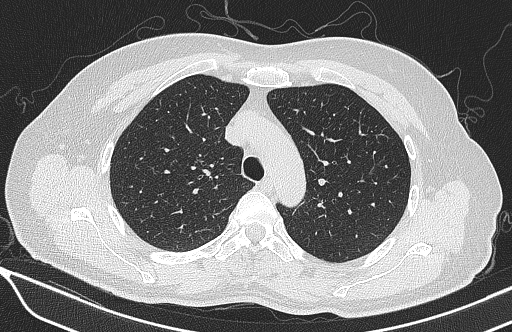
CT of the chest, series of 4 axial images, cranial to caudal, lung window (level -500, width 1400 HU).
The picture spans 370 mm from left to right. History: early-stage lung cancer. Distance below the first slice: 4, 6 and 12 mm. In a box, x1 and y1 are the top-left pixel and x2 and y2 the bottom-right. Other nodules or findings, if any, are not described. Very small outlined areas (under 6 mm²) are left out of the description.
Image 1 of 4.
There is a nodule in the upper left lung, surrounded by aerated lung, measuring about 13 by 6 mm on this slice. The tumor is larger on the slices below. It lies within x1=370 y1=159 x2=378 y2=175.
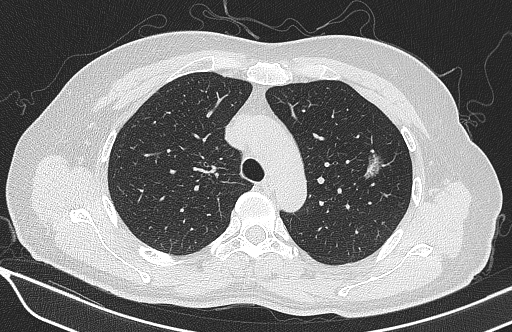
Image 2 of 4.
The nodule measures about 19 by 14 mm here. Its bounding box is x1=364 y1=155 x2=383 y2=178.
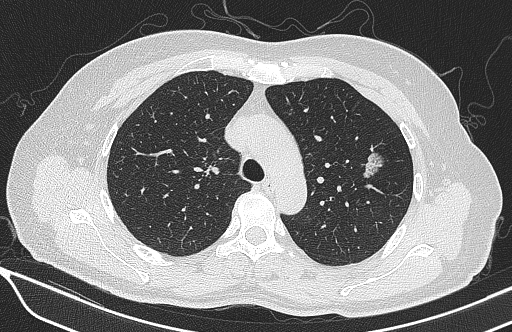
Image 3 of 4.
This slice shows a nodule within the left lung, with aerated lung around it, about 2.1 x 1.5 cm. It lies within x1=363 y1=153 x2=383 y2=178.
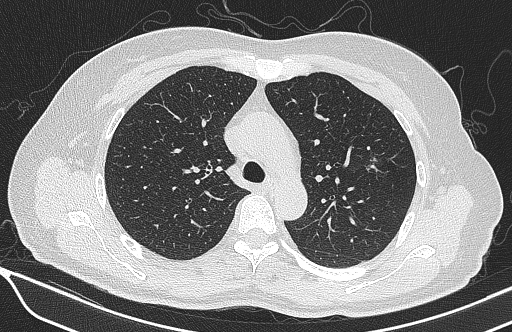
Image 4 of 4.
At this level it is about 15 by 11 mm. Position: x1=364 y1=155 x2=379 y2=171.
Impression: The nodule measures 21 by 15 mm at its widest and spans 15 mm craniocaudally. This is the known early-stage lung cancer.